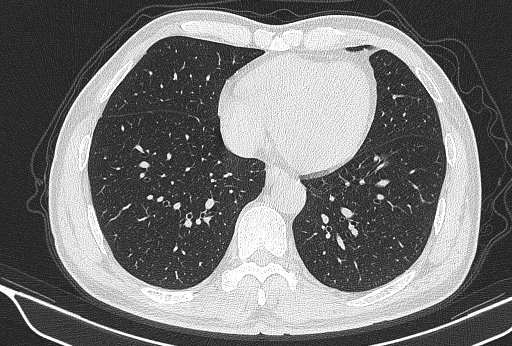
CT of the chest, axial slice at the level of the lower lung zones, lung window (level -500, width 1400 HU).
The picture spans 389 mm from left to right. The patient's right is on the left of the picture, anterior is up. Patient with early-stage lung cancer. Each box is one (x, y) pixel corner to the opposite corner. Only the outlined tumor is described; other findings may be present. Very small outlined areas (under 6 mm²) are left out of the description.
- Findings: There is a nodule in the lower left lung, surrounded by aerated lung, measuring about 13 x 12 mm on this slice.
- Position: (373, 152) to (387, 168).
- Impression: In keeping with the known early-stage lung cancer.